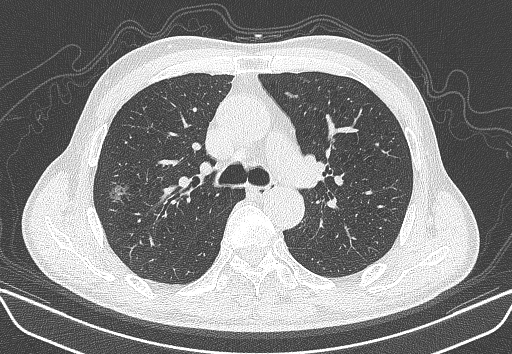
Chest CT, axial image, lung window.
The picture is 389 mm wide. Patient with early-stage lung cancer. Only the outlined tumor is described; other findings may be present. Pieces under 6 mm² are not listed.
- Findings: A nodule is seen within the right lung, with aerated lung around it; it measures about 19 x 16 mm here.
- Impression: In keeping with the known early-stage lung cancer.